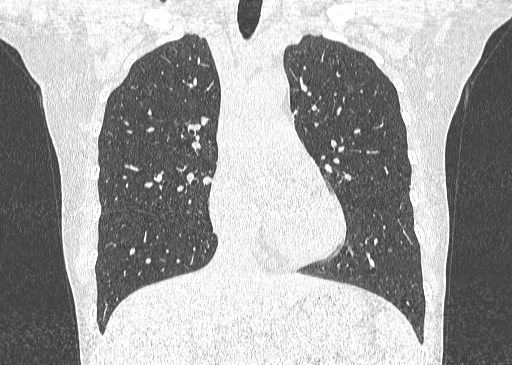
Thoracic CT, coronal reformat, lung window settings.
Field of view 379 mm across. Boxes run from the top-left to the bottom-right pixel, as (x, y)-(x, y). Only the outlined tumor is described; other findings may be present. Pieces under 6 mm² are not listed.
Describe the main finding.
There is a nodule in the upper left lung, surrounded by aerated lung, measuring about 8 x 5 mm on this plane. Only the margin of the tumor lies in this plane.
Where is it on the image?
Location on the image: (347, 84)-(352, 94).